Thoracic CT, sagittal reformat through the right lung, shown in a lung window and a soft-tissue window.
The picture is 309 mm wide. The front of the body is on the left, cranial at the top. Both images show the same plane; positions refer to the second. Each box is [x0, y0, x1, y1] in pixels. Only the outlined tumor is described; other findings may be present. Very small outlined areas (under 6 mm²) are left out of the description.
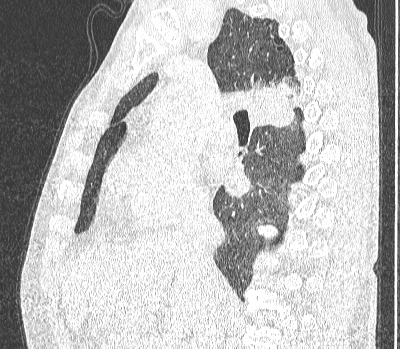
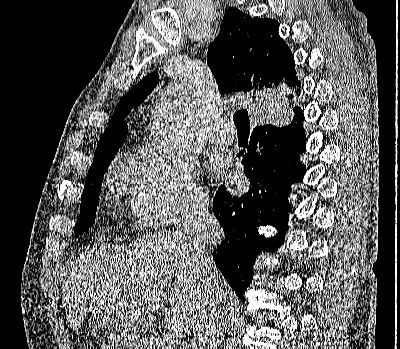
On this image: This plane shows a solid mass within the right lung, posteriorly, about 4.9 x 4.4 cm. It has a median density of about 55 HU. Location on the image: [248, 82, 300, 133].
IMPRESSION: Suspicious for primary lung cancer.